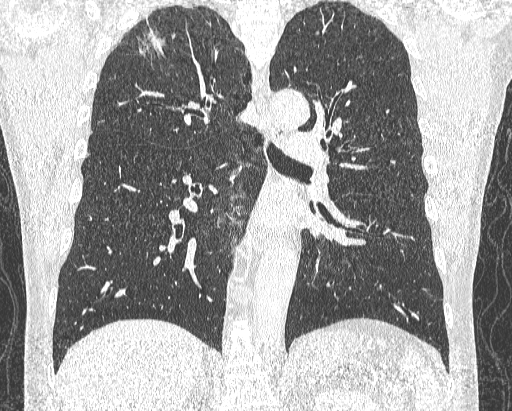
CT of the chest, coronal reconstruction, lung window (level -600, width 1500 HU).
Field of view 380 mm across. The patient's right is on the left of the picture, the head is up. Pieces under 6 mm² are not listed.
{"findings": "A mass is seen within the upper right lung, with aerated lung around it; it measures about 32 x 21 mm here.", "impression": "Suspicious for primary lung cancer."}